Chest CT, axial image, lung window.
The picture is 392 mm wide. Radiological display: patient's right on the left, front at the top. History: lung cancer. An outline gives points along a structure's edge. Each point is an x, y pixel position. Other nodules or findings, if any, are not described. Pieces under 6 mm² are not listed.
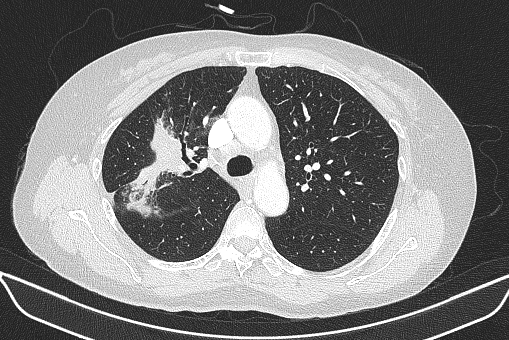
This slice shows a solid mass within the right lung, about 6.0 x 3.4 cm. Its outline runs through (159, 121) (184, 142) (179, 149) (182, 157) (179, 172) (161, 171) (157, 180) (132, 191) (129, 180) (155, 162) (156, 153) (151, 151) (151, 142). In keeping with the known lung cancer.